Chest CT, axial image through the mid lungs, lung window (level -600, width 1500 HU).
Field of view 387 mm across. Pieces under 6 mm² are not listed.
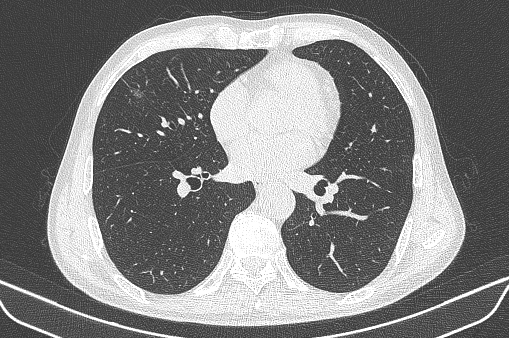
Nodule in the mid right lung, surrounded by aerated lung, anteriorly, about 18 by 14 mm in this plane. Suspicious for primary lung cancer.